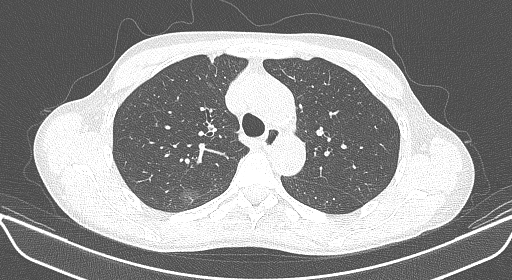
Chest CT, transverse slice at the level of the upper lung zones, lung window settings.
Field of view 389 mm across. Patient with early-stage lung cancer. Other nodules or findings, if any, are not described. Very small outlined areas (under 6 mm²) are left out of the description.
There is a nodule within the upper right lung, with aerated lung around it, posteriorly, measuring about 17 by 12 mm on this slice. This is the known early-stage lung cancer.